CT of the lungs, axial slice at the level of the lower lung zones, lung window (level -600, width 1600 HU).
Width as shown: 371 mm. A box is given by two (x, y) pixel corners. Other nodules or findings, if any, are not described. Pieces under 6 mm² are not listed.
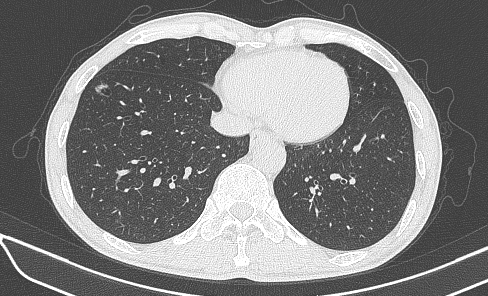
This slice shows a nodule in the lower right lung, surrounded by aerated lung, anteriorly, about 14 by 12 mm. It lies within (95, 83)-(111, 98). Suspicious for primary lung cancer.